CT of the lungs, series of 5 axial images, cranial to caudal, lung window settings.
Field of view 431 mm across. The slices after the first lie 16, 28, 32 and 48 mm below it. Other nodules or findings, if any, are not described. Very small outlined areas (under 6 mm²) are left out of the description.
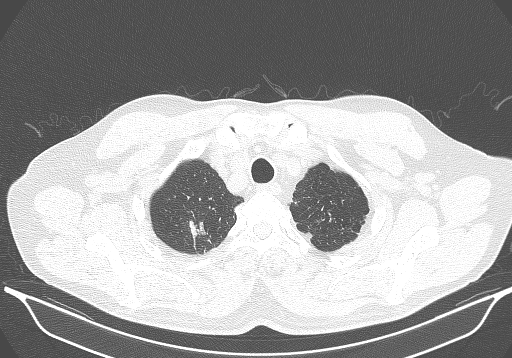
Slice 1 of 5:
There is a lesion in the upper right lung, surrounded by aerated lung, posteriorly, measuring about 1.8 x 1.5 cm on this slice. The tumor is larger on the slices below.
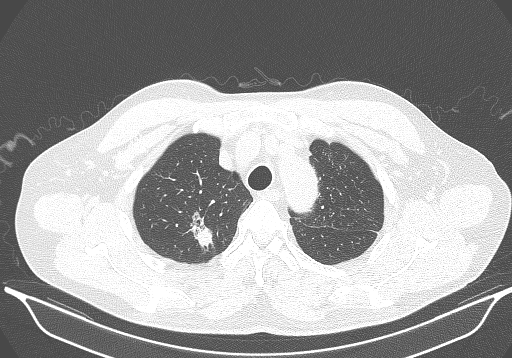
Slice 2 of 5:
At this level it is about 35 x 20 mm.
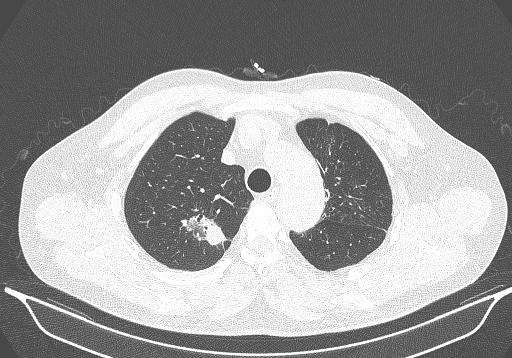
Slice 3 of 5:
Mass in the upper right lung, posteriorly, about 42 x 21 mm in this plane.
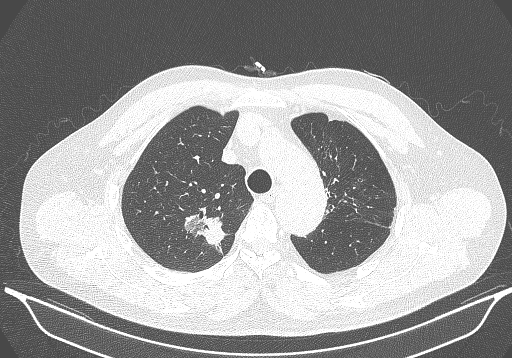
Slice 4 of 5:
At this level it is about 43 by 29 mm.
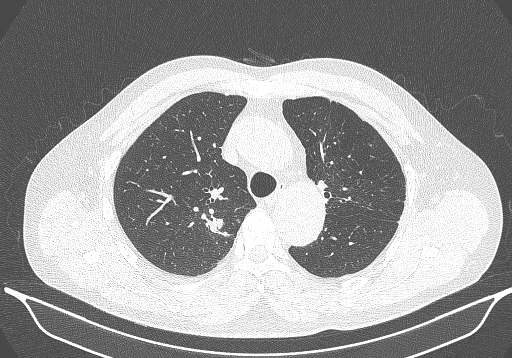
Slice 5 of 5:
The lesion measures about 1.7 x 1.4 cm here. The tumor is larger on the slices above.
Conclusion: The mass measures 43 x 29 mm at its widest and spans 57 mm craniocaudally. Primary lung cancer should be considered.